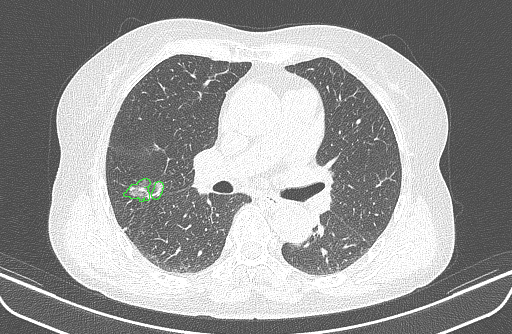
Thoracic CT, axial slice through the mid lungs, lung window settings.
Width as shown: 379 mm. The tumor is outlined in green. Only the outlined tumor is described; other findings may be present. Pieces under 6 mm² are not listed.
Description: Two separate areas of tumor are outlined on this slice. The tumor lies within the mid right lung, with aerated lung around it. Part 1 measures about 21 x 15 mm. Part 2 measures about 13 by 7 mm.
Summary: Primary lung cancer should be considered.